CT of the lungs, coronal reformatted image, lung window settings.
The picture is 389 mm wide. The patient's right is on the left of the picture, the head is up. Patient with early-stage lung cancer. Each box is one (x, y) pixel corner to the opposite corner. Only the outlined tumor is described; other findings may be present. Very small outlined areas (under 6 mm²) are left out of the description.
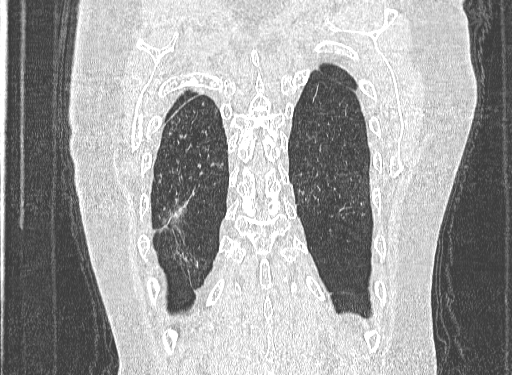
On this image: A nodule is seen in the right lung, surrounded by aerated lung; it measures about 1.6 x 1.0 cm here. Position: (170, 207) to (184, 223).
Summary: In keeping with the known early-stage lung cancer.